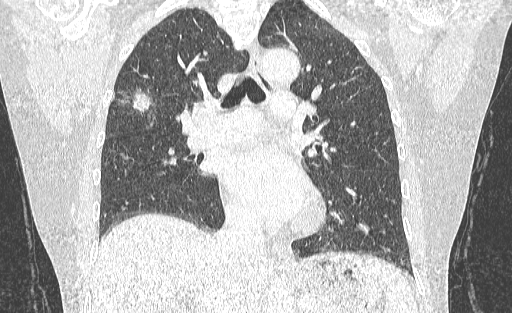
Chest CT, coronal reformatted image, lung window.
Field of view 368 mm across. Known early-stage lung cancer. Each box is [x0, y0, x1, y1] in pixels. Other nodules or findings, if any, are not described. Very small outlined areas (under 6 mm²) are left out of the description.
Description: This plane shows a nodule within the right lung, with aerated lung around it, about 17 x 15 mm. Position: [134, 90, 150, 110].
Summary: In keeping with the known early-stage lung cancer.